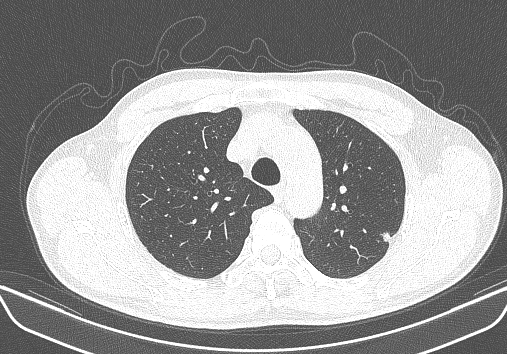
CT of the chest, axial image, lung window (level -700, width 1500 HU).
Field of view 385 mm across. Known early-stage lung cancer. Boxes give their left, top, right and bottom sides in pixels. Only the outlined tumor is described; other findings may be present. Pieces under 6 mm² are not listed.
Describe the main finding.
There is a nodule in the upper left lung, posteriorly, measuring about 8 x 7 mm on this slice. This is the known early-stage lung cancer.
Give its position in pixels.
Position: left=382, top=233, right=391, bottom=240.